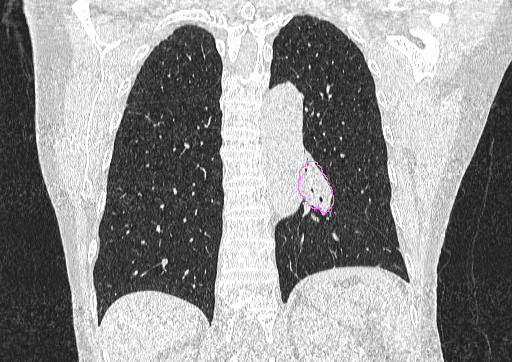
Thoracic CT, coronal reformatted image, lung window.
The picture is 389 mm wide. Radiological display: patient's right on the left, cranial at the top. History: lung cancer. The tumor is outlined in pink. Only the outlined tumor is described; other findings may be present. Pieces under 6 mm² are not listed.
There is a solid mass in the left lung, measuring about 4.0 x 2.3 cm on this plane. This is the known lung cancer.